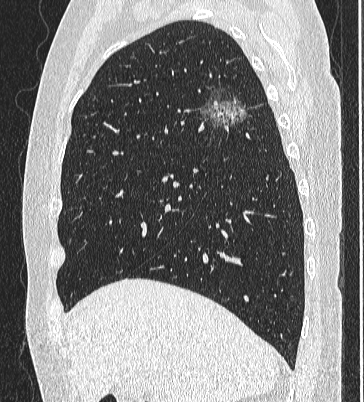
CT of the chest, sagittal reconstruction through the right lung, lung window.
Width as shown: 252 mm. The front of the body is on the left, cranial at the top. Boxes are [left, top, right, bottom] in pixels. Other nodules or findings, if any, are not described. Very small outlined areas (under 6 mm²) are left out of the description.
Findings: There is a mass in the right lung, surrounded by aerated lung, toward the back, measuring about 32 x 29 mm on this plane. Its bounding box is [202, 89, 244, 127].
IMPRESSION: Primary lung cancer should be considered.